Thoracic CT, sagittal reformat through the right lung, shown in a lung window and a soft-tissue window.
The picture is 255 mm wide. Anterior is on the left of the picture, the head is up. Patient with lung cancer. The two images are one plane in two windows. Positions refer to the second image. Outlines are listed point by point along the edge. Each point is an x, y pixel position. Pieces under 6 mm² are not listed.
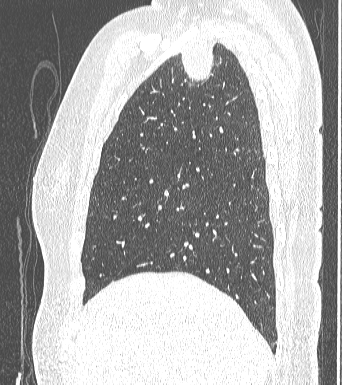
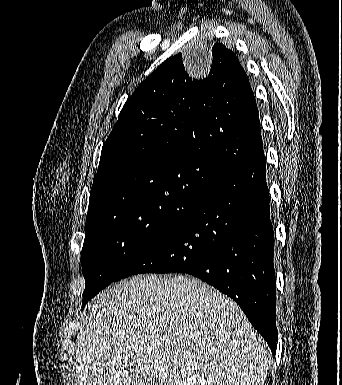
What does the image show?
This plane shows a mass in the upper right lung, about 3.2 x 3.1 cm. In keeping with the known lung cancer.
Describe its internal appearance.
It has a median attenuation of about 35 HU.
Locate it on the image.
Outline: 194,43 210,43 212,44 214,49 215,60 214,73 211,77 206,77 204,79 202,78 199,82 197,82 193,77 188,77 185,74 184,68 180,66 180,60 182,57 181,48.